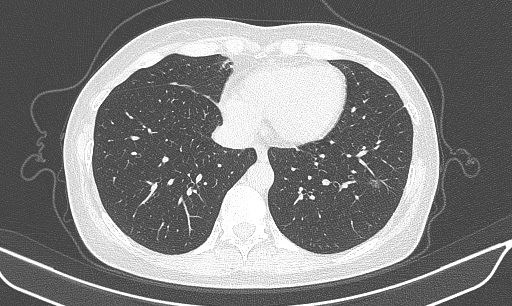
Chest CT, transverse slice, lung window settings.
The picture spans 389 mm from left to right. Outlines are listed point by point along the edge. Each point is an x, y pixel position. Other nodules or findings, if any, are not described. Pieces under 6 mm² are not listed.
{"findings": "A nodule is seen in the lower left lung, surrounded by aerated lung; it measures about 11 by 6 mm here.", "position": "Its outline runs through 370,180 377,180 381,183 381,186 374,187 370,185 369,184.", "impression": "Suspicious for primary lung cancer."}